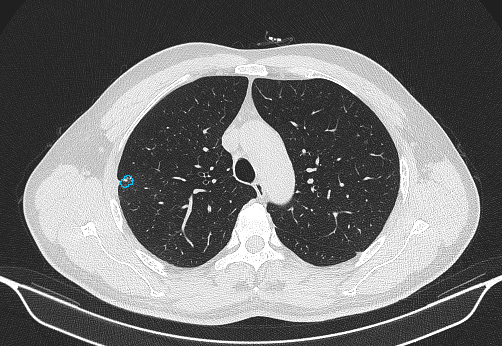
Chest CT, axial image, lung window settings.
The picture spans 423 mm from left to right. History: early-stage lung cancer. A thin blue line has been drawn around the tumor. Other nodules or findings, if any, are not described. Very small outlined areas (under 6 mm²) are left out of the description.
Description: A nodule is seen within the upper right lung, with aerated lung around it; it measures about 10 x 8 mm here. This slice lies near the upper end of the tumor.